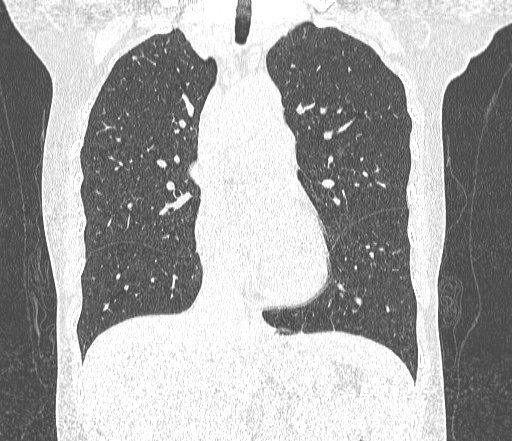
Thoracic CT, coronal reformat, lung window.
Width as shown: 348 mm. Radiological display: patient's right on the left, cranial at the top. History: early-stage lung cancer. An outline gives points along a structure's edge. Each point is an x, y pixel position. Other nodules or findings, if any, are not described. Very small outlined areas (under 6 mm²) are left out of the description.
A nodule is seen in the mid left lung, surrounded by aerated lung; it measures about 9 by 7 mm here. Its edge follows (335, 147) (337, 149) (341, 149) (340, 158) (334, 156). In keeping with the known early-stage lung cancer.